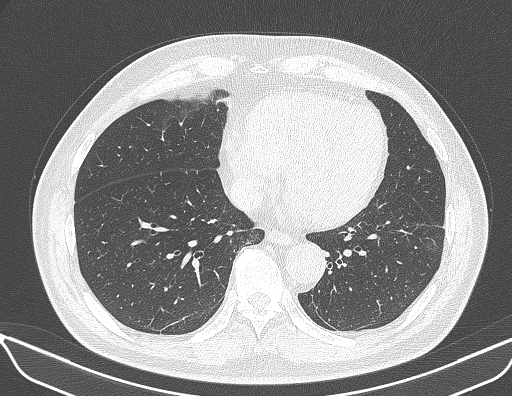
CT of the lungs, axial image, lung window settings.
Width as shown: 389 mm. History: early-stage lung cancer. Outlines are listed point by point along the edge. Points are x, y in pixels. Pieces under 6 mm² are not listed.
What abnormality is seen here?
A lesion is seen in the lower left lung, surrounded by aerated lung; it measures about 11 x 9 mm here. The tumor is larger on the slices below.
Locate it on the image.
Its edge follows 429,236 436,236 438,238 438,245 436,247 432,247 430,245.